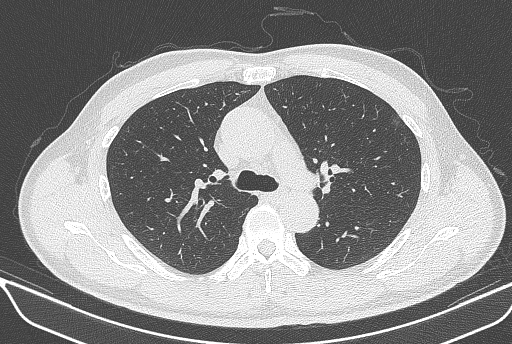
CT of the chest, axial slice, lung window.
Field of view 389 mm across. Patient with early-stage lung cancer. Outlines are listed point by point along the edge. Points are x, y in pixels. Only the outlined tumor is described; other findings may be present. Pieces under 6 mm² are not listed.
FINDINGS: The outlined tumor is cut in two separate parts on this slice. The tumor lies in the left lung, toward the front. Part 1 measures about 13 x 6 mm. Part 2 measures about 8 by 2 mm. Part 1. Its outline runs through (396, 116) (400, 120) (400, 123) (403, 126) (402, 129) (398, 132) (397, 131) (401, 127) (400, 126) (396, 127). Part 2. Its edge follows (393, 117) (393, 127) (391, 126).
Summary: This is the known early-stage lung cancer.